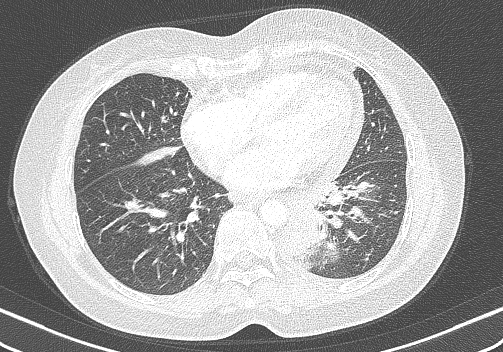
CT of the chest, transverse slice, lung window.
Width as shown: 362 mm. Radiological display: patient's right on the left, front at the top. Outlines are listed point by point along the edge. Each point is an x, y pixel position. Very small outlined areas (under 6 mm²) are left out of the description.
Findings: Solid mass within the lower left lung, posteriorly, about 42 by 36 mm in this plane. Its outline runs through 300,202 307,203 315,209 318,215 323,217 324,229 321,233 320,238 316,240 306,251 293,256 281,251 271,241 270,237 274,231 285,230 286,222 289,219 288,215 290,207 293,204.
Summary: Suspicious for primary lung cancer.